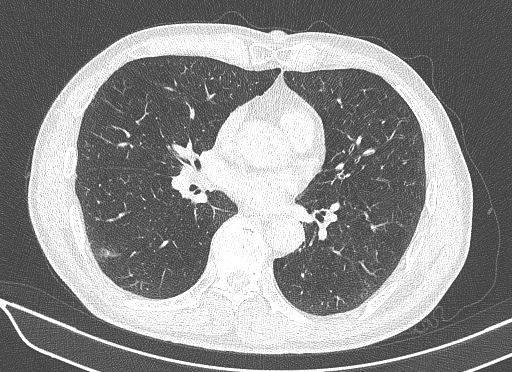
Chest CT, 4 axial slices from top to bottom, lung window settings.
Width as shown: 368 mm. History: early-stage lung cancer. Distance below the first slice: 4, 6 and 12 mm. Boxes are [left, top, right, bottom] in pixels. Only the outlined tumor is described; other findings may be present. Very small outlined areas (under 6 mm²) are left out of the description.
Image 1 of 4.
A nodule is seen within the right lung, with aerated lung around it, posteriorly; it measures about 13 x 12 mm here. Position: [99, 246, 113, 261].
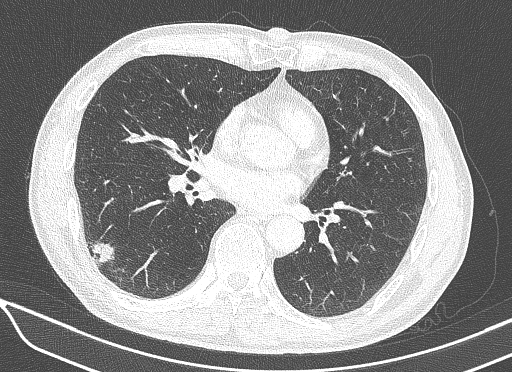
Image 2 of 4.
This slice shows a nodule in the lower right lung, surrounded by aerated lung, toward the back, about 18 x 15 mm.
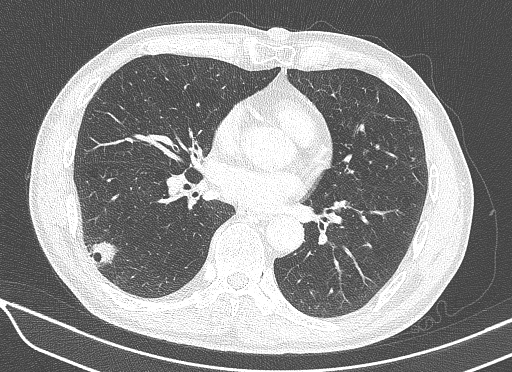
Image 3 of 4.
The nodule measures about 20 x 16 mm here.
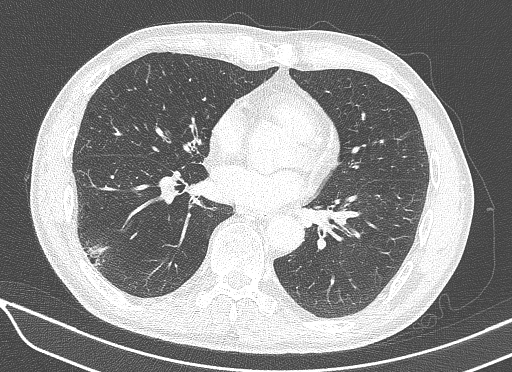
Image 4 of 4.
At this level it is about 15 by 11 mm. Location on the image: [95, 243, 111, 260].
Summary: The nodule measures 20 x 16 mm at its widest and spans 16 mm craniocaudally. In keeping with the known early-stage lung cancer.